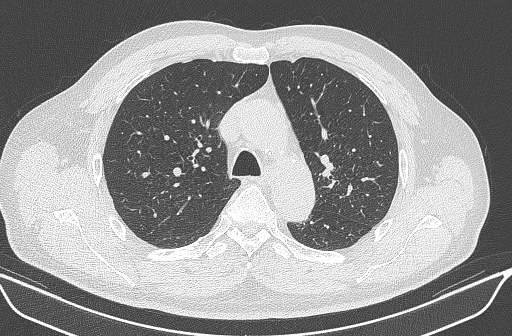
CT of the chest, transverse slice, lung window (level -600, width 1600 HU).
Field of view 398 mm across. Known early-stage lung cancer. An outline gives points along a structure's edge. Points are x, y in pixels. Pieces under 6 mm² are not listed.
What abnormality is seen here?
There is a lesion within the left lung, with aerated lung around it, toward the back, measuring about 6 by 6 mm on this slice. This slice lies near the lower end of the tumor.
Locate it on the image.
Its edge follows 346,191 349,192 349,196 347,197 344,196 344,192.